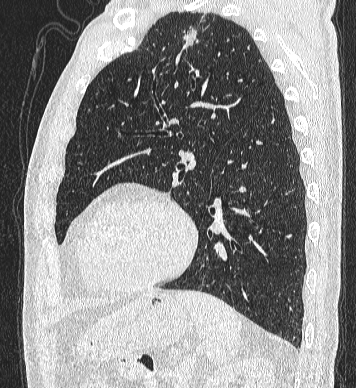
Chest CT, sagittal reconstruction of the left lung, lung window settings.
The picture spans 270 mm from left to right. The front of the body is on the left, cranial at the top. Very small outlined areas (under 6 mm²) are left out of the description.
FINDINGS: A solid nodule is seen within the upper left lung, with aerated lung around it; it measures about 19 by 11 mm here.
Impression: Concerning for primary lung cancer.